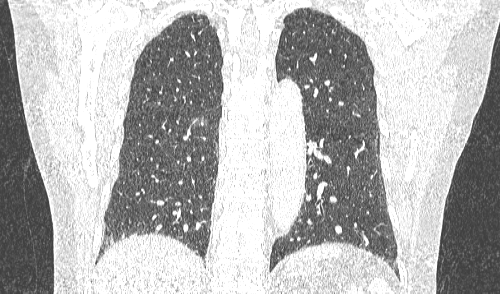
Thoracic CT, coronal reconstruction, lung window settings.
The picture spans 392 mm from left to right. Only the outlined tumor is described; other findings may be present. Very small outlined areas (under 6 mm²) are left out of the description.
This plane shows a nodule in the mid right lung, surrounded by aerated lung, about 18 x 13 mm. Concerning for primary lung cancer.